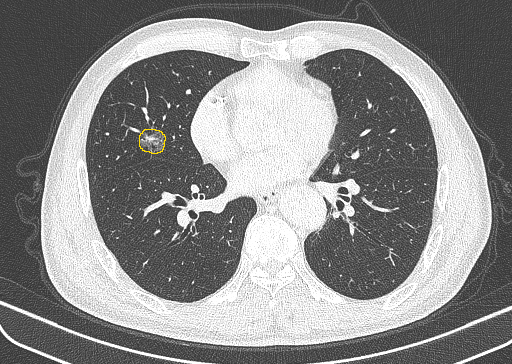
CT of the chest, axial slice, lung window (level -600, width 1500 HU).
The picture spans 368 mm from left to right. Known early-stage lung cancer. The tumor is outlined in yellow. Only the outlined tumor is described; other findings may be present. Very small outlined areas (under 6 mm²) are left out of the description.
- Findings: A nodule is seen within the right lung, with aerated lung around it; it measures about 1.9 x 1.8 cm here.
- Impression: In keeping with the known early-stage lung cancer.